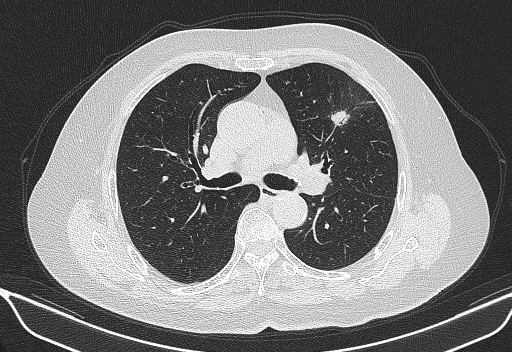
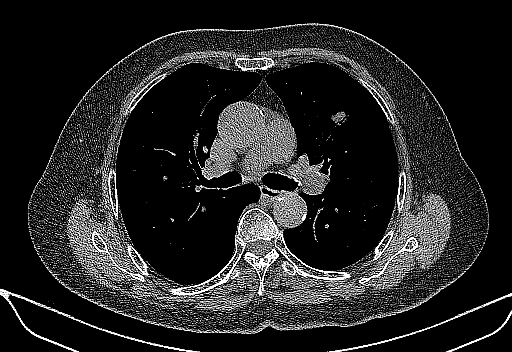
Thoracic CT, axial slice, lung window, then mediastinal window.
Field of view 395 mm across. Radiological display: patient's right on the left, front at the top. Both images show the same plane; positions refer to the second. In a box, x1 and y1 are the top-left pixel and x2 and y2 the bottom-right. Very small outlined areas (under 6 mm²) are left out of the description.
A solid nodule is seen within the left lung, with aerated lung around it, toward the front; it measures about 1.7 x 1.4 cm here. It lies within x1=331 y1=109 x2=349 y2=128. Primary lung cancer should be considered.